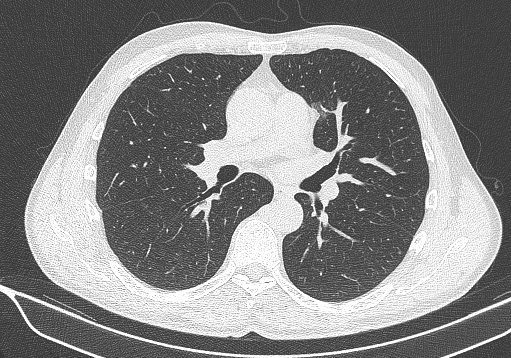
CT of the lungs, axial image at the level of the middle lung zones, lung window (level -600, width 1500 HU).
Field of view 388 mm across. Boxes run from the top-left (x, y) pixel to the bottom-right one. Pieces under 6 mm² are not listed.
Nodule in the mid left lung, anteriorly, about 19 by 13 mm in this plane. It lies within (313, 101) to (331, 123). Suspicious for primary lung cancer.